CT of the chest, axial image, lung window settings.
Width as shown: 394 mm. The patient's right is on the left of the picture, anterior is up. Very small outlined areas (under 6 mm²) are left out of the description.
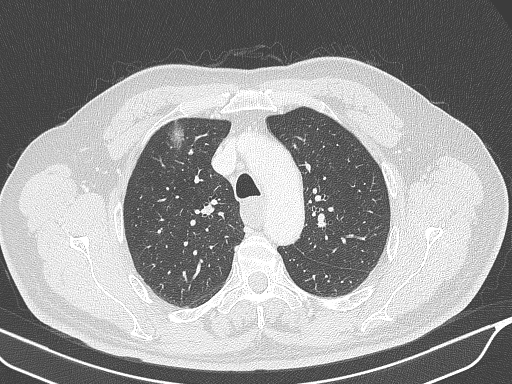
{"findings": "This slice shows a nodule in the upper right lung, surrounded by aerated lung, anteriorly, about 19 x 14 mm.", "impression": "Suspicious for primary lung cancer."}